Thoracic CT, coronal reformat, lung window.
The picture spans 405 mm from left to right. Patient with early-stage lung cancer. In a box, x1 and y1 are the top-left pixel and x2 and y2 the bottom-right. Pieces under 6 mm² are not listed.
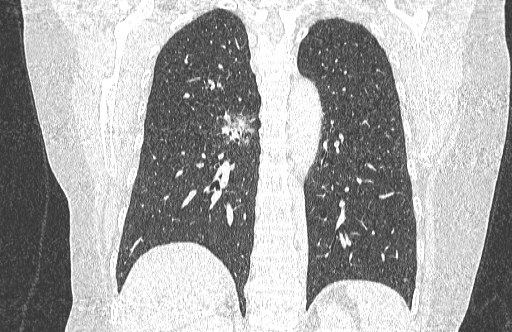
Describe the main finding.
A solid lesion is seen in the mid right lung; it measures about 28 x 25 mm here. In keeping with the known early-stage lung cancer.
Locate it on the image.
Location on the image: x1=223 y1=111 x2=254 y2=139.